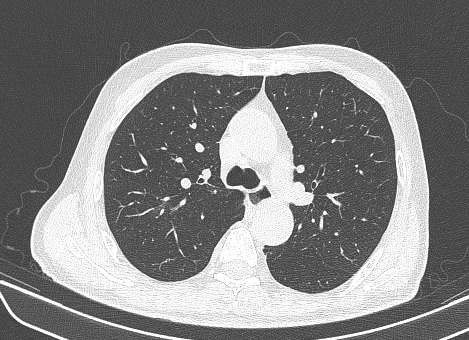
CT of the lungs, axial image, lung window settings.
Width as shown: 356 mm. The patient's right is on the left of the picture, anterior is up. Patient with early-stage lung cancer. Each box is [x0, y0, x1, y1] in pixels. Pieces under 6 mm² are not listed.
There is a nodule in the right lung, surrounded by aerated lung, measuring about 14 x 13 mm on this slice. It lies within [156, 200, 171, 216]. In keeping with the known early-stage lung cancer.